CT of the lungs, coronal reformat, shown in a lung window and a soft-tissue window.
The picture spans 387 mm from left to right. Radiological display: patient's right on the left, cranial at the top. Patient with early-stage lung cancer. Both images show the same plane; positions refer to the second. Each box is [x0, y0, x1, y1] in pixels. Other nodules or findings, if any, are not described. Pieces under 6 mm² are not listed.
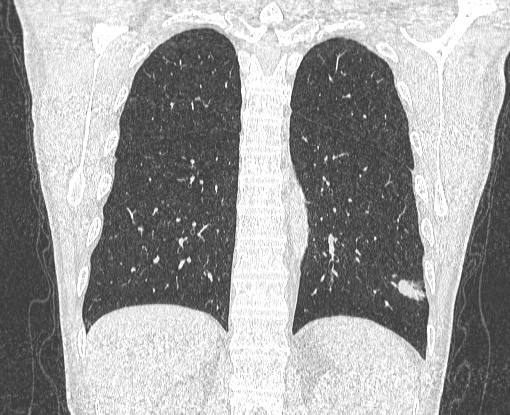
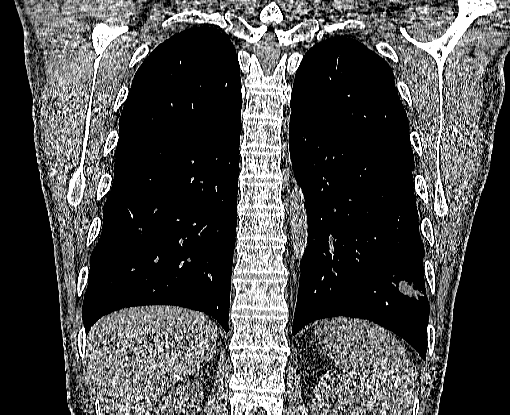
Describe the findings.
There is a nodule in the lower left lung, surrounded by aerated lung, measuring about 22 by 16 mm on this plane. This is the known early-stage lung cancer.
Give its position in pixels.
It lies within [397, 279, 422, 300].